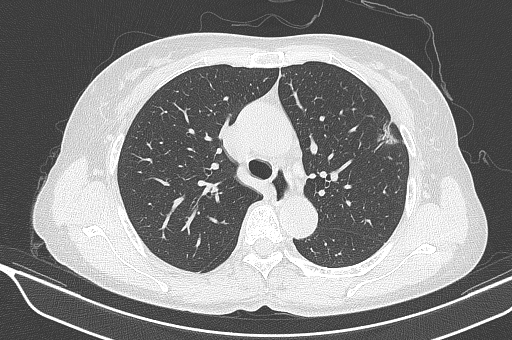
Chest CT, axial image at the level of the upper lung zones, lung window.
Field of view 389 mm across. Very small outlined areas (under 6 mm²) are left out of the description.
Findings: There is a nodule in the upper left lung, measuring about 2.5 x 1.8 cm on this slice.
Impression: Concerning for primary lung cancer.